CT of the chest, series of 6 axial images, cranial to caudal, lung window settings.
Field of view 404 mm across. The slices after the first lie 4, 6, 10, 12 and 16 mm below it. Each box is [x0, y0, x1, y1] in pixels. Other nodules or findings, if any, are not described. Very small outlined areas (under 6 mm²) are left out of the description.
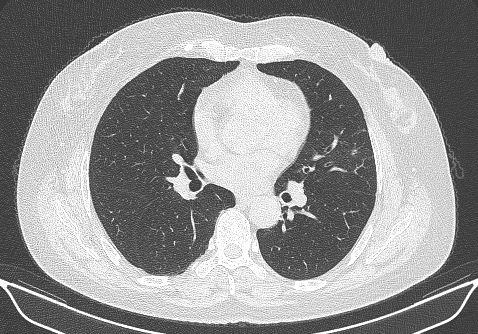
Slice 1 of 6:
Nodule within the mid left lung, with aerated lung around it, about 8 x 7 mm in this plane. This slice lies near the upper end of the tumor. Its bounding box is [349, 148, 357, 156].
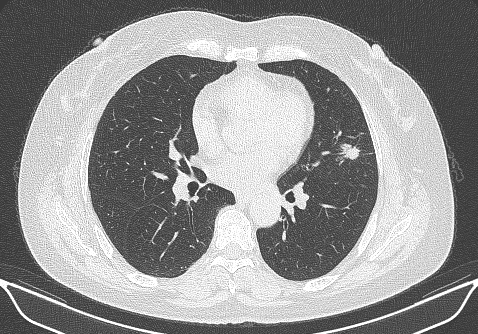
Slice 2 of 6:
The solid nodule measures about 18 by 14 mm here.
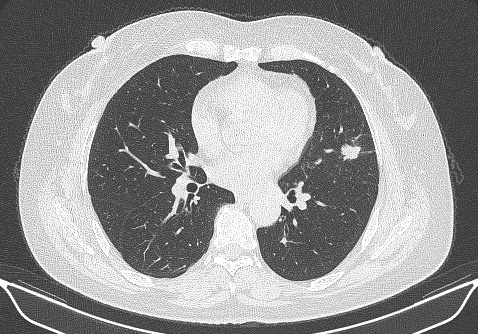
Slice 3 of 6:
At this level it is about 1.8 x 1.8 cm.
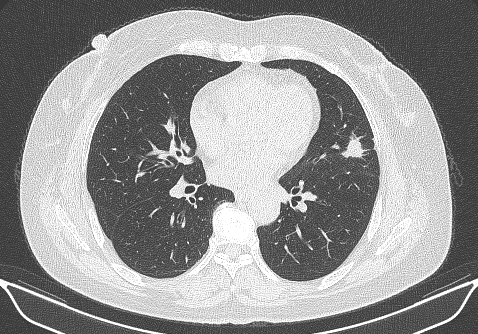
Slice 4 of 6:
It measures about 21 by 17 mm on this slice.
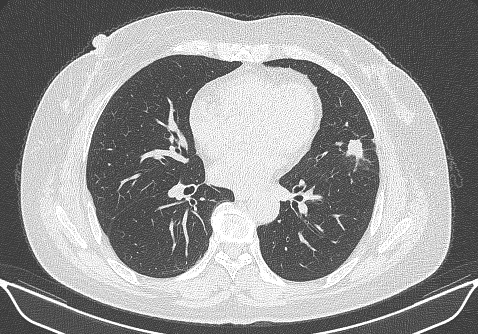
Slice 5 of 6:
At this level it is about 20 x 18 mm.
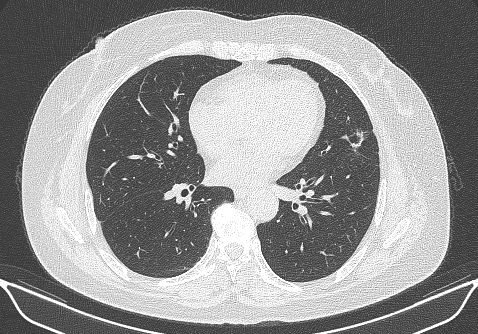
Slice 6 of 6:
There is a nodule in the left lung, surrounded by aerated lung, measuring about 13 x 12 mm on this slice. Its bounding box is [350, 139, 362, 152].
Summary: The solid nodule measures 2.1 x 1.7 cm at its widest and spans 20 mm craniocaudally. Concerning for primary lung cancer.